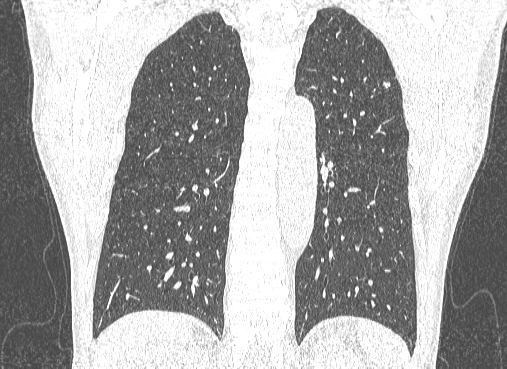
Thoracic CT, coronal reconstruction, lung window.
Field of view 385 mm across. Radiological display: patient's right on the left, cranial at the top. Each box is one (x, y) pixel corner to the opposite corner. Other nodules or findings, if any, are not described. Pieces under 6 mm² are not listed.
A nodule is seen in the upper left lung, surrounded by aerated lung; it measures about 7 x 7 mm here. This plane passes near the tumor's edge. Its bounding box is (383, 80) to (390, 87).